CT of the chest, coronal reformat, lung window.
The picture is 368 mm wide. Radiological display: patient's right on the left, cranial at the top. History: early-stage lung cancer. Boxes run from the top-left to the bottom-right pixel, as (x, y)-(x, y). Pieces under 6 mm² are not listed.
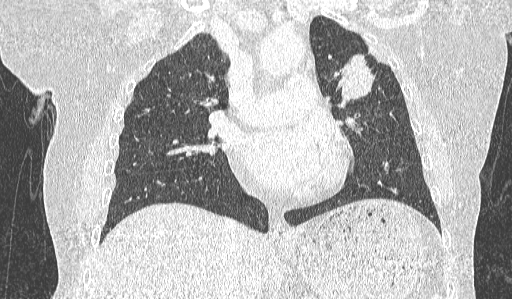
There is a solid mass in the left lung, surrounded by aerated lung, measuring about 4.2 x 2.6 cm on this plane. Its bounding box is (340, 54)-(373, 108). In keeping with the known early-stage lung cancer.